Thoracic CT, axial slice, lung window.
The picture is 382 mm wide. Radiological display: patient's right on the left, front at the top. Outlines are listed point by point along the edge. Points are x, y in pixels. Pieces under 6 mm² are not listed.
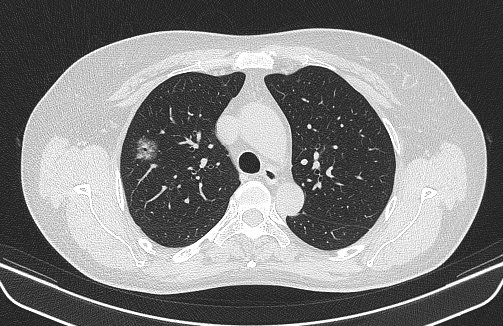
There is a nodule within the right lung, with aerated lung around it, measuring about 2.0 x 1.8 cm on this slice. Its edge follows 143,137 146,138 147,140 151,140 156,145 155,152 157,154 157,157 153,158 150,161 142,160 136,155 137,145 141,138. Suspicious for primary lung cancer.